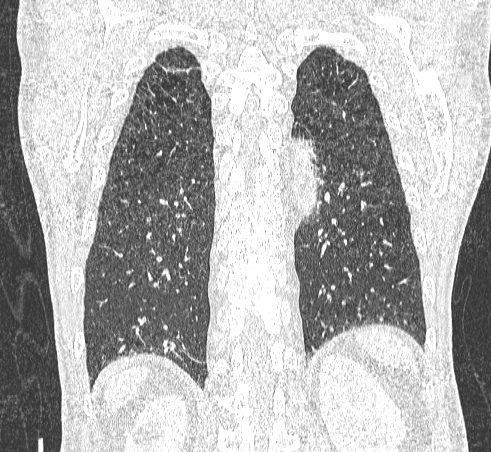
Thoracic CT, coronal reformatted image, lung window (level -600, width 1500 HU).
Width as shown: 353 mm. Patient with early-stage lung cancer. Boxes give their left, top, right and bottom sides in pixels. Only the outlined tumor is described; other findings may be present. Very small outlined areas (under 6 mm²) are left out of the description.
There is a nodule in the mid left lung, surrounded by aerated lung, measuring about 12 by 6 mm on this plane. Position: left=353, top=166, right=365, bottom=178. In keeping with the known early-stage lung cancer.